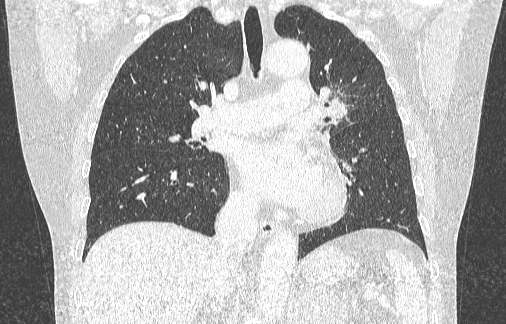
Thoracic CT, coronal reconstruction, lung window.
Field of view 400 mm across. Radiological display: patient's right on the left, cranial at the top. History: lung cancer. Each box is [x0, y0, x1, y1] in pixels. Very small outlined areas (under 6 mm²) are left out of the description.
{"findings": "The outlined tumor is cut in two separate parts on this plane. The tumor lies within the mid left lung. Part 1 measures about 6 by 5 mm. Part 2 measures about 5 by 4 mm. Only the margin of the tumor lies in this plane.", "position": "Part 1. It lies within [344, 111, 349, 117]. Part 2. It lies within [341, 104, 346, 106]."}